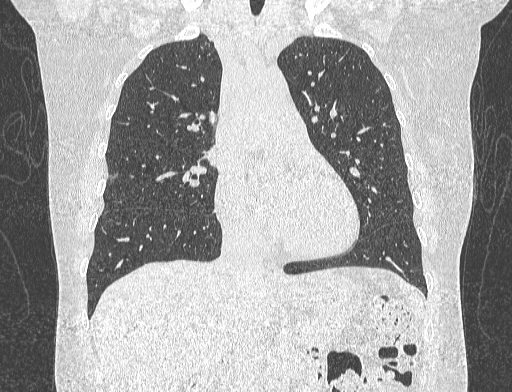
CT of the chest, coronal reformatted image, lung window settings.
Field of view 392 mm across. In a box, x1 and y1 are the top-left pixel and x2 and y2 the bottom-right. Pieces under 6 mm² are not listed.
Nodule within the mid right lung, about 1.2 x 1.0 cm in this plane. Location on the image: x1=108 y1=171 x2=120 y2=183. Suspicious for primary lung cancer.